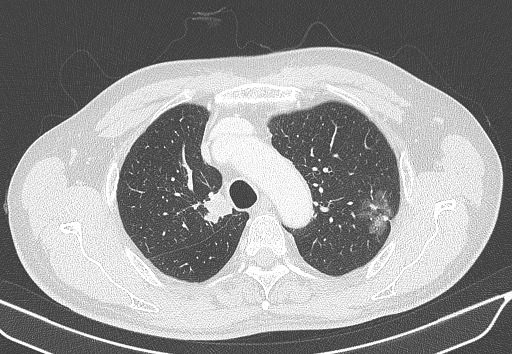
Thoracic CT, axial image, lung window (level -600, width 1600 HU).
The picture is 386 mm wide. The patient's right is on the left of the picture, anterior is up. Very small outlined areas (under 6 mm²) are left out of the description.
On this image: This slice shows a mass within the upper left lung, with aerated lung around it, about 33 x 24 mm.
Summary: Suspicious for primary lung cancer.